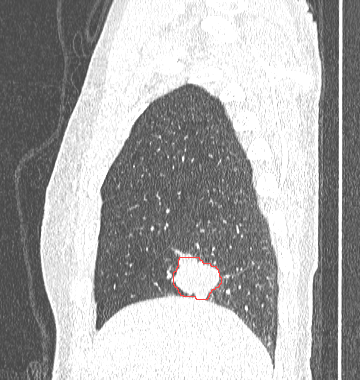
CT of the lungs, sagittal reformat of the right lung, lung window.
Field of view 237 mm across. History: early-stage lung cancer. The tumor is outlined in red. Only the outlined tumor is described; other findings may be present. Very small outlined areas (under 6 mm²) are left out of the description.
{"findings": "This plane shows a solid mass within the lower right lung, about 3.2 x 2.9 cm.", "impression": "This is the known early-stage lung cancer."}